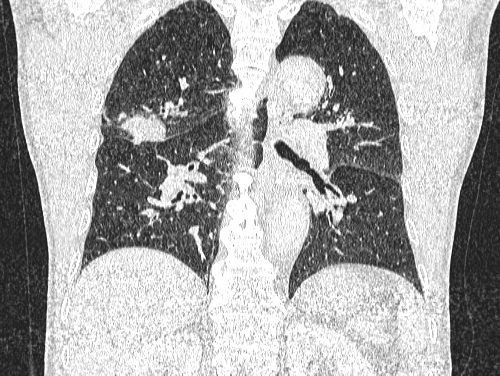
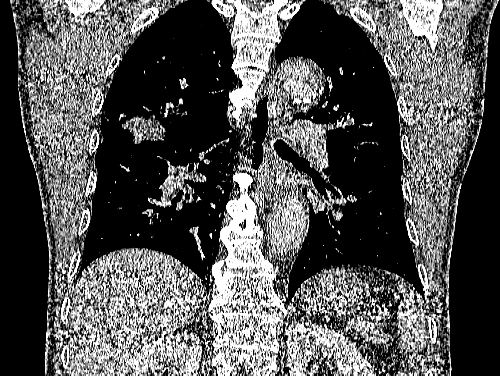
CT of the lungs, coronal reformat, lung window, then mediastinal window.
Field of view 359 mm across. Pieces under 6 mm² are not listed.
{"findings": "This plane shows a mass in the mid right lung, surrounded by aerated lung, about 35 by 24 mm.", "appearance": "It has a median attenuation of about 15 HU.", "impression": "Primary lung cancer should be considered."}